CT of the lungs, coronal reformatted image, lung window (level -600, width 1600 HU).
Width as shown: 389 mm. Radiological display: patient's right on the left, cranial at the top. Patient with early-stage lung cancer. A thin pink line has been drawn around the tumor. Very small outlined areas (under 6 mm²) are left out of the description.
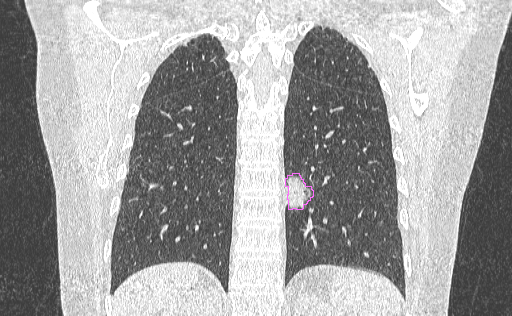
Description: This plane shows a nodule within the lower left lung, about 2.8 x 2.3 cm.
Conclusion: This is the known early-stage lung cancer.